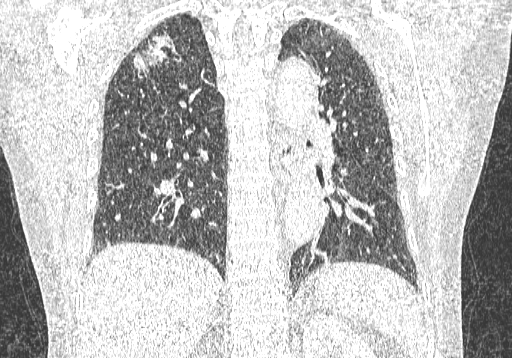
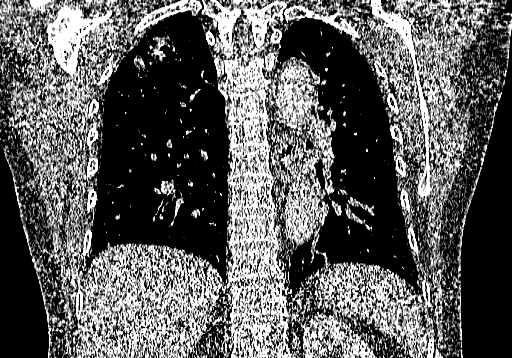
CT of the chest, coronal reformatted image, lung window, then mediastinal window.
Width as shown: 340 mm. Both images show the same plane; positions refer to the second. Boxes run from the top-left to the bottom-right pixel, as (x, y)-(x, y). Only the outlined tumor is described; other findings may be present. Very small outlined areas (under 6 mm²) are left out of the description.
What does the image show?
There is a solid mass in the upper right lung, surrounded by aerated lung, measuring about 33 x 18 mm on this plane. Concerning for primary lung cancer.
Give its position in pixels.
Its bounding box is (134, 35)-(175, 71).